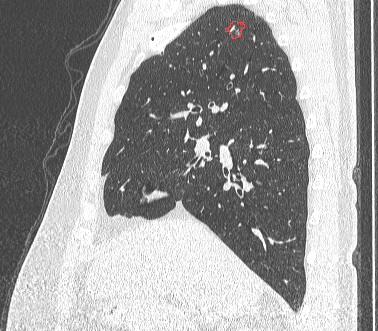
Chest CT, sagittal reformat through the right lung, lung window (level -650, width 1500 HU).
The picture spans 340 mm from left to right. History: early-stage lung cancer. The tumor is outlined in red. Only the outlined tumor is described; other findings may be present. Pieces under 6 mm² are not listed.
Findings: There is a ground-glass nodule in the upper right lung, surrounded by aerated lung, measuring about 1.6 x 1.2 cm on this plane.
IMPRESSION: This is the known early-stage lung cancer.